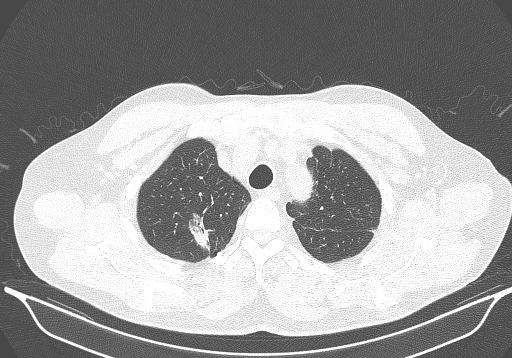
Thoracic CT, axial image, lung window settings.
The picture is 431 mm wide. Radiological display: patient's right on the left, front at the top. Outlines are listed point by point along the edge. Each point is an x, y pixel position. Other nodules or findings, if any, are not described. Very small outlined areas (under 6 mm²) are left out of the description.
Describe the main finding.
Mass in the upper right lung, surrounded by aerated lung, toward the back, about 36 x 17 mm in this plane. Suspicious for primary lung cancer.
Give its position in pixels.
Its outline runs through 194,213 200,217 204,217 205,219 205,222 203,224 208,230 207,232 209,236 207,239 209,240 208,243 211,245 211,249 208,252 200,249 194,241 190,229 188,228 191,216.